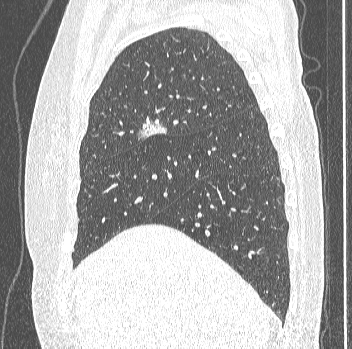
CT of the lungs, sagittal reconstruction through the right lung, lung window.
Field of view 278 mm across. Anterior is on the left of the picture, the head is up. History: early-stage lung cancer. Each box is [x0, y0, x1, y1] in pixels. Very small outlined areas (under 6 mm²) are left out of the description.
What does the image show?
Nodule within the mid right lung, with aerated lung around it, about 26 x 18 mm in this plane. In keeping with the known early-stage lung cancer.
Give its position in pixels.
Position: [137, 117, 168, 138].